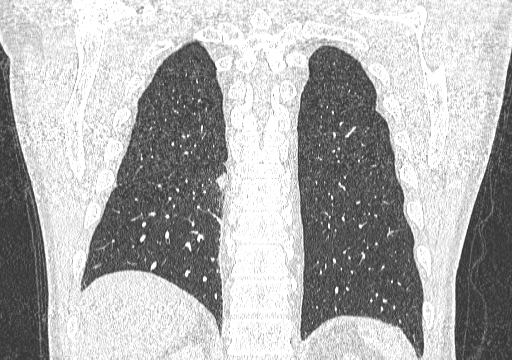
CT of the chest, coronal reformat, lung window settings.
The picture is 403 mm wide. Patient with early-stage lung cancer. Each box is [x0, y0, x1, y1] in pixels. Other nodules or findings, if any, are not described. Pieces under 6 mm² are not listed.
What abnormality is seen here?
There is a lesion in the mid right lung, measuring about 14 x 11 mm on this plane. Only the margin of the tumor lies in this plane.
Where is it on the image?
Position: [213, 175, 226, 188].